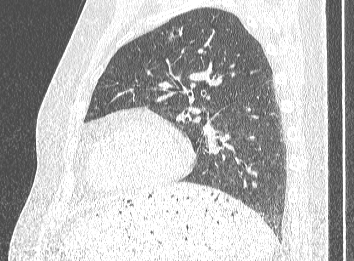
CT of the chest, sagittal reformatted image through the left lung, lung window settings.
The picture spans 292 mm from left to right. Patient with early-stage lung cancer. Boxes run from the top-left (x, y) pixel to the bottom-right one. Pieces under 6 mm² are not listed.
{"findings": "A nodule is seen within the upper left lung, with aerated lung around it, toward the front; it measures about 12 by 9 mm here.", "position": "(165, 28) to (178, 37).", "impression": "In keeping with the known early-stage lung cancer."}